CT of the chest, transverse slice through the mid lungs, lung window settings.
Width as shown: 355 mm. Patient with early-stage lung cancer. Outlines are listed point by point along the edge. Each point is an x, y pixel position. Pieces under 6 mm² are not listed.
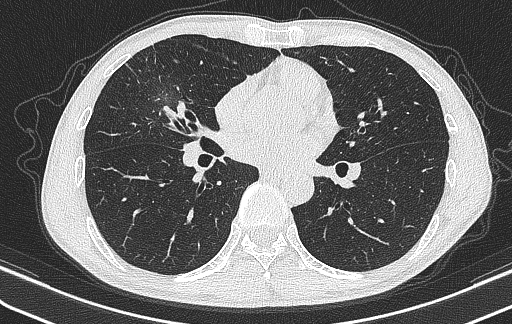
Description: Two separate areas of tumor are outlined on this slice. The tumor lies within the mid right lung, with aerated lung around it, toward the front. Part 1 measures about 8 by 5 mm. Part 2 measures about 5 by 4 mm. The tumor is larger on the slices below. Part 1. Its outline runs through 163,97 167,97 167,100 170,101 170,104 166,104 166,101 163,100. Part 2. Outline: 165,106 169,106 169,110 166,110.